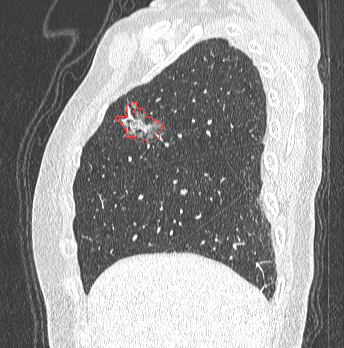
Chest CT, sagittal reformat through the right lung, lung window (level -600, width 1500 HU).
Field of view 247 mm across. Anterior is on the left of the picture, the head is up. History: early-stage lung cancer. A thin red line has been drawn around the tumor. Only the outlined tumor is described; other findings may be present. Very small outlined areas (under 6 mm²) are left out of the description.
FINDINGS: This plane shows a mass in the mid right lung, surrounded by aerated lung, about 34 by 24 mm.
IMPRESSION: In keeping with the known early-stage lung cancer.